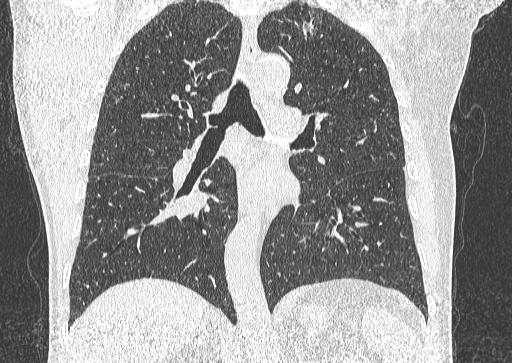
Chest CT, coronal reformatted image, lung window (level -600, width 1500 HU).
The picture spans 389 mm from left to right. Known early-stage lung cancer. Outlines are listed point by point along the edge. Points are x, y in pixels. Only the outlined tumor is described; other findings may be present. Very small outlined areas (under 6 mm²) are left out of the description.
Findings: Nodule within the upper left lung, with aerated lung around it, about 26 x 19 mm in this plane. Outline: 310,8 314,13 318,11 323,13 323,24 319,26 317,31 312,37 308,36 306,40 304,40 301,37 301,33 299,32 299,30 295,28 295,22 299,22 303,16 305,17 306,20 308,20 309,19 308,12.
Conclusion: This is the known early-stage lung cancer.